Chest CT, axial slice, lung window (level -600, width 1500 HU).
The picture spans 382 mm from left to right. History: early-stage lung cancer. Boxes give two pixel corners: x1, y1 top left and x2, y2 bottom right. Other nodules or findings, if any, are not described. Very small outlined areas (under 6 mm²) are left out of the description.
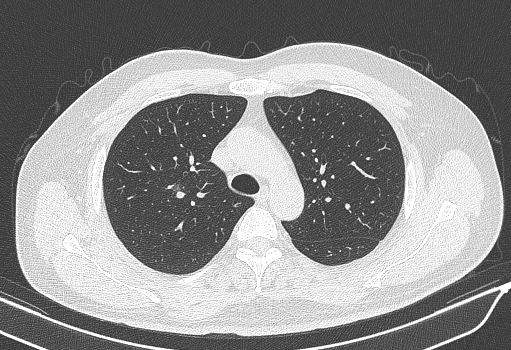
- Findings: A nodule is seen within the upper right lung, with aerated lung around it; it measures about 9 x 8 mm here. This slice lies near the upper end of the tumor.
- Position: x1=171 y1=184 x2=182 y2=194.